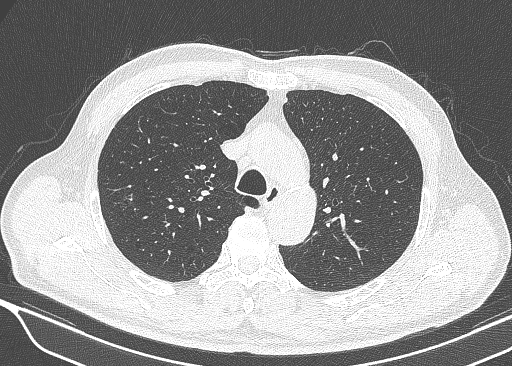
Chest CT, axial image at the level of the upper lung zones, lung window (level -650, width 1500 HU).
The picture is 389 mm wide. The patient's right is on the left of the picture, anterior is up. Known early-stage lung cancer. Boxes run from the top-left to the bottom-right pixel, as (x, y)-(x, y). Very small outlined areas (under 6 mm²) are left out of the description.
{"findings": "This slice shows a nodule in the upper right lung, surrounded by aerated lung, about 11 x 9 mm.", "position": "It lies within (124, 194)-(134, 207).", "impression": "This is the known early-stage lung cancer."}